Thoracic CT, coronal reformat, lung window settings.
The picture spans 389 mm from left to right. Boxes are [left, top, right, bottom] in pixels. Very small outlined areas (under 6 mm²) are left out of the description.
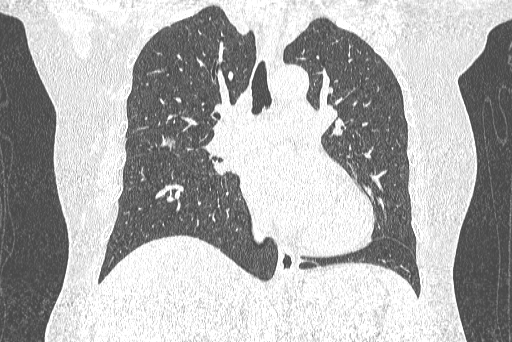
Description: A nodule is seen within the mid right lung, with aerated lung around it; it measures about 15 x 12 mm here. It lies within [160, 136, 176, 153].
Conclusion: Suspicious for primary lung cancer.